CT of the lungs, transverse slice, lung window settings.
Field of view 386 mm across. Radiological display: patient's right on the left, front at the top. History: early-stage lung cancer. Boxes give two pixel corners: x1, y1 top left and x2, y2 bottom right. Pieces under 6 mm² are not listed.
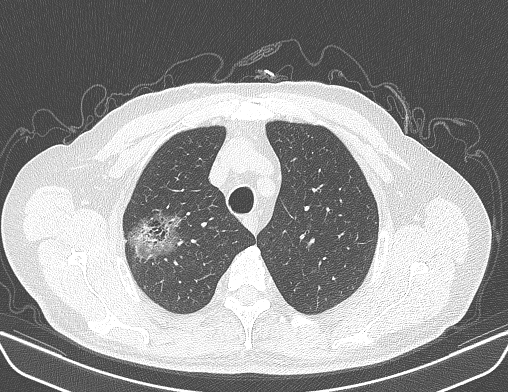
A mass is seen within the upper right lung, with aerated lung around it; it measures about 46 x 32 mm here. Position: x1=127 y1=213 x2=180 y2=259. This is the known early-stage lung cancer.